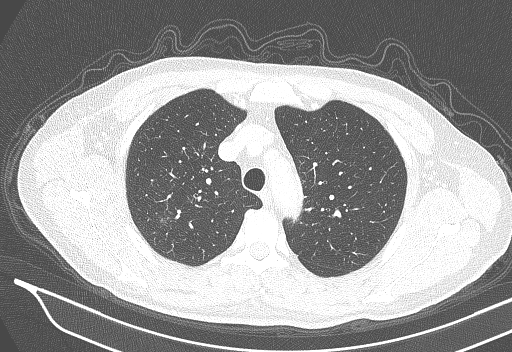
CT of the chest, axial slice, lung window.
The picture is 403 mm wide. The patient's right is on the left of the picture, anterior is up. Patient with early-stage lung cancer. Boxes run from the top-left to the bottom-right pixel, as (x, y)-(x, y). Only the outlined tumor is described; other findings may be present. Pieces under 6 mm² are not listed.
There is a nodule in the upper right lung, surrounded by aerated lung, measuring about 10 x 9 mm on this slice. It lies within (158, 215)-(169, 225). In keeping with the known early-stage lung cancer.